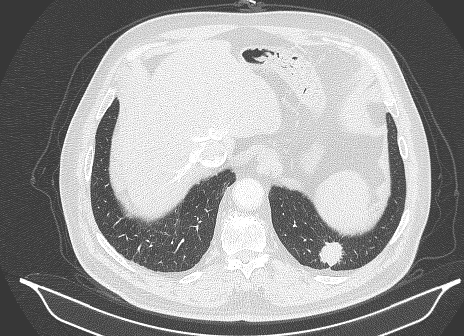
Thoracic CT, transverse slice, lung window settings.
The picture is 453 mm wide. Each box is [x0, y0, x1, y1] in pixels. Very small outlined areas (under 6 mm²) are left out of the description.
On this image: There is a solid lesion in the lower left lung, surrounded by aerated lung, posteriorly, measuring about 29 x 25 mm on this slice. It lies within [318, 240, 346, 266].
Impression: Concerning for primary lung cancer.